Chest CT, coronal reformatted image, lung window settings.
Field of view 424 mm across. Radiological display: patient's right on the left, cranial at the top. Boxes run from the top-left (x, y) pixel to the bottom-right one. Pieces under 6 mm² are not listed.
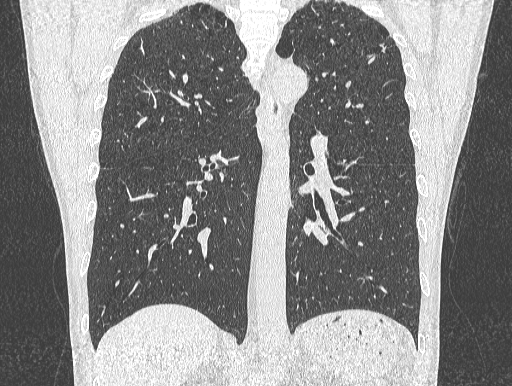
A nodule is seen within the mid right lung, with aerated lung around it; it measures about 8 x 6 mm here. Only the margin of the tumor lies in this plane. Position: (115, 127) to (122, 133).